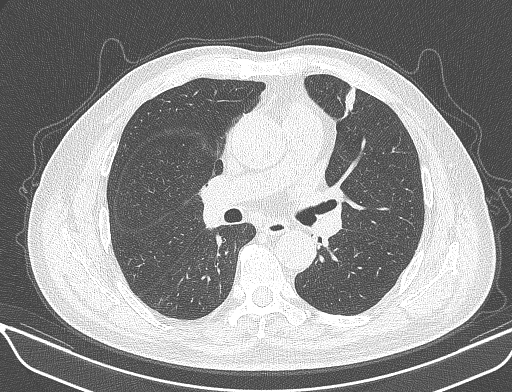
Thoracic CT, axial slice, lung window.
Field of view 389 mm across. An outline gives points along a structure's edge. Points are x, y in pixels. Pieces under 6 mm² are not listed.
Description: A nodule is seen within the mid left lung, toward the front; it measures about 18 by 9 mm here. Its outline runs through (350, 88) (354, 89) (356, 95) (354, 98) (355, 101) (353, 104) (354, 107) (352, 110) (349, 111) (347, 110) (345, 105) (346, 102) (345, 97) (347, 91).
IMPRESSION: Suspicious for primary lung cancer.